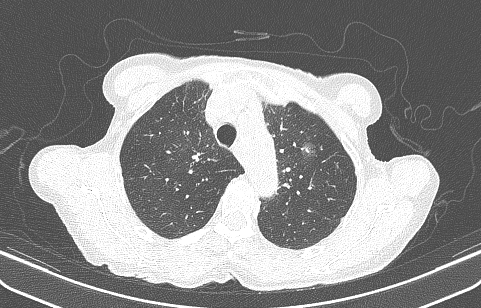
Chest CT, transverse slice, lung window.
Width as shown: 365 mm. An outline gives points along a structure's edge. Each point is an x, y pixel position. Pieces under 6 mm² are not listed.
Findings: This slice shows a nodule in the upper left lung, surrounded by aerated lung, about 13 by 12 mm. Its outline runs through 308,143 312,144 315,148 314,157 310,159 305,158 302,155 303,151 302,146.
Summary: Suspicious for primary lung cancer.